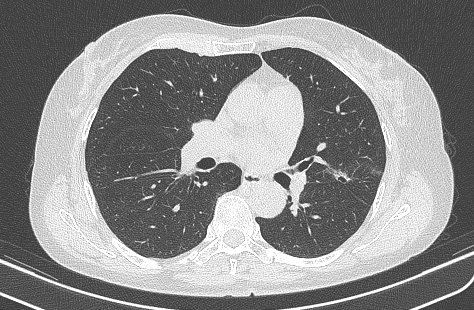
CT of the chest, axial slice at the level of the middle lung zones, lung window.
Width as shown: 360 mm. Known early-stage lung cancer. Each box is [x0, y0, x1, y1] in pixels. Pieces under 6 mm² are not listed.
Description: Nodule in the mid left lung, surrounded by aerated lung, about 22 x 11 mm in this plane. Position: [326, 166, 351, 181].
Conclusion: This is the known early-stage lung cancer.